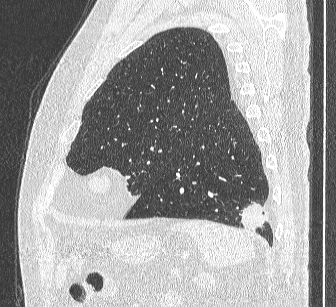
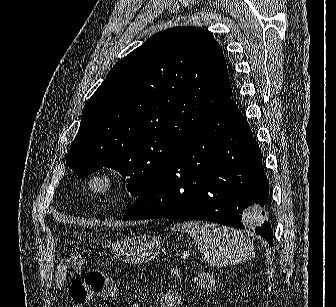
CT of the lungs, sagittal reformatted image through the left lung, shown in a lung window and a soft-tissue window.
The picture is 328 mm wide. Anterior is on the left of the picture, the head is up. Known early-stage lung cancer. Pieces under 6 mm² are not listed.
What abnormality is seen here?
There is a solid mass in the lower left lung, posteriorly, measuring about 3.4 x 2.8 cm on this plane. This is the known early-stage lung cancer.
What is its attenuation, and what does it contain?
It has a median attenuation of about 25 HU.